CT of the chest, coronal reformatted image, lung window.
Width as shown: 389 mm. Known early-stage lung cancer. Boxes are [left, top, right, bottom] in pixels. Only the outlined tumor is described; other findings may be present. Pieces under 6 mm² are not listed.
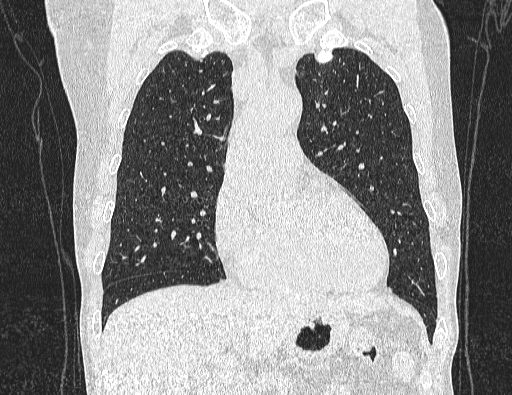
{"findings": "Nodule in the upper left lung, surrounded by aerated lung, about 9 x 8 mm in this plane. This plane passes near the tumor's edge.", "position": "[318, 70, 327, 79]."}